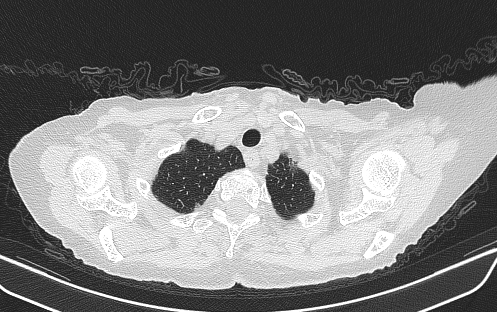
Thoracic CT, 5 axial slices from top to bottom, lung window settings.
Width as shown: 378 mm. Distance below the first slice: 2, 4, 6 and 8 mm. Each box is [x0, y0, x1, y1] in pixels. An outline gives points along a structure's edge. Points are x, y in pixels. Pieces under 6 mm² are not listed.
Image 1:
There is a nodule in the upper left lung, measuring about 12 x 8 mm on this slice. Its bounding box is [288, 158, 296, 171].
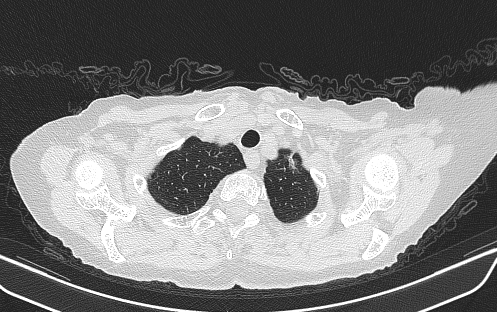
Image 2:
This slice shows a nodule within the upper left lung, with aerated lung around it, about 17 x 9 mm. Outline: 285,154 287,155 289,154 298,162 296,165 297,168 296,172 291,171 289,169 288,160 286,159 287,157 284,155.
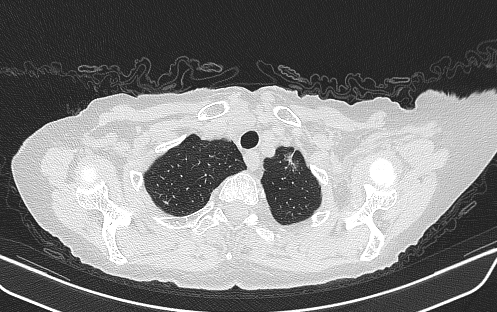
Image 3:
It measures about 18 x 12 mm on this slice. Its bounding box is [283, 152, 299, 174].
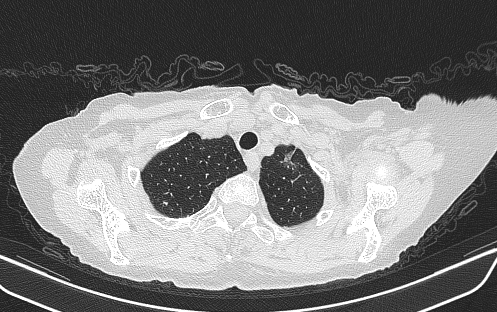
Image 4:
At this level it is about 18 by 12 mm. Its edge follows 291,150 293,151 292,152 293,154 291,156 292,158 291,161 294,163 297,163 298,165 296,168 296,172 290,170 289,168 287,168 286,166 282,164 282,161 285,155.
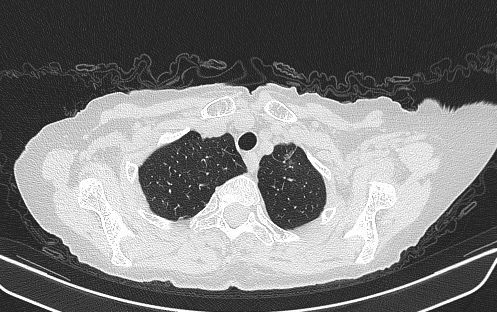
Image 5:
It measures about 15 by 11 mm on this slice. Position: [284, 150, 296, 169].
Summary: The nodule measures 1.8 x 1.2 cm at its widest and spans 16 mm craniocaudally. Concerning for primary lung cancer.